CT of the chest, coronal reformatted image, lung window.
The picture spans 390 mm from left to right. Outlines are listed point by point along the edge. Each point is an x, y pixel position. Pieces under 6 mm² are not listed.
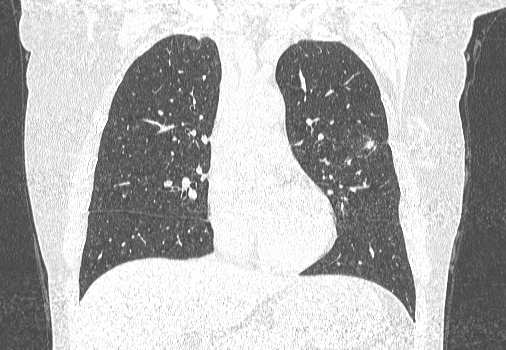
- Findings: There is a lesion within the mid left lung, with aerated lung around it, measuring about 8 by 8 mm on this plane. Only the margin of the tumor lies in this plane.
- Position: Its outline runs through (368, 140) (373, 141) (373, 147) (371, 148) (366, 147) (366, 141).